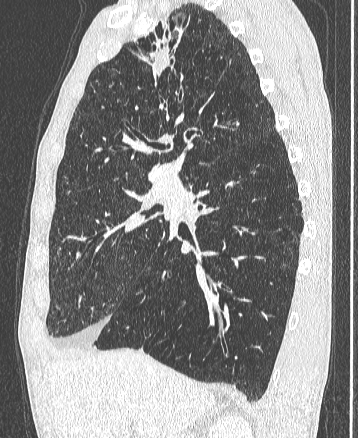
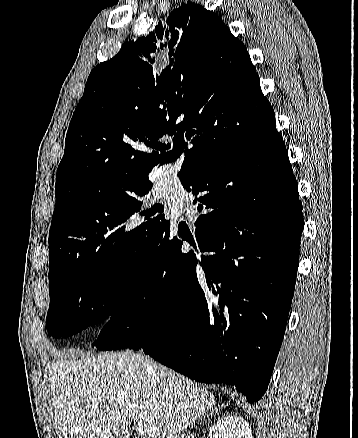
CT of the lungs, sagittal reformat of the right lung, lung window, then mediastinal window.
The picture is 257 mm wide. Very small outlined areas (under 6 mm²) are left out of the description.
Description: There is a solid nodule within the upper right lung, with aerated lung around it, measuring about 31 by 18 mm on this plane.
Conclusion: Primary lung cancer should be considered.